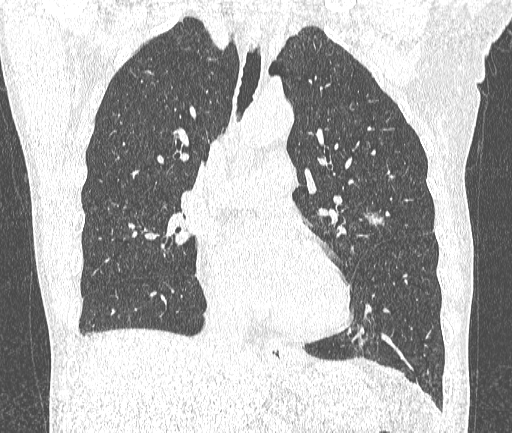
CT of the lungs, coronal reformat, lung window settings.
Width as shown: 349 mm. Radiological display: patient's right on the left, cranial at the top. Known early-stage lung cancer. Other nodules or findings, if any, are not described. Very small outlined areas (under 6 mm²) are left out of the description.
On this image: This plane shows a nodule within the mid left lung, with aerated lung around it, about 16 x 10 mm.
Conclusion: In keeping with the known early-stage lung cancer.